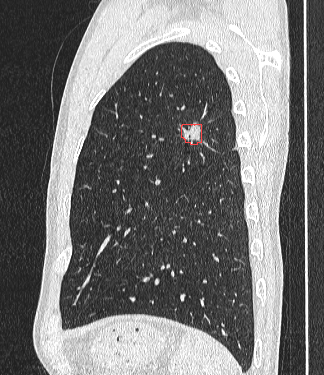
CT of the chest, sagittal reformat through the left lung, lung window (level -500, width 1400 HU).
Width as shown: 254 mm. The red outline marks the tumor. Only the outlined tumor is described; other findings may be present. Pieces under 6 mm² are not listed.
FINDINGS: There is a nodule within the left lung, with aerated lung around it, measuring about 19 x 17 mm on this plane.
IMPRESSION: Concerning for primary lung cancer.